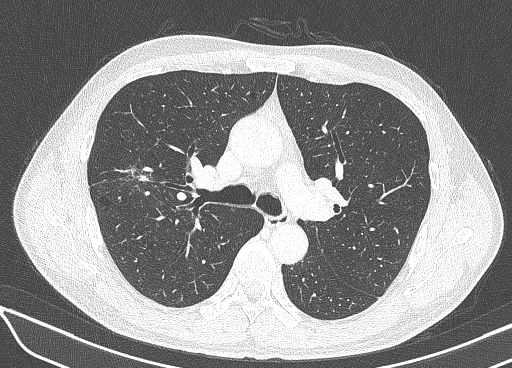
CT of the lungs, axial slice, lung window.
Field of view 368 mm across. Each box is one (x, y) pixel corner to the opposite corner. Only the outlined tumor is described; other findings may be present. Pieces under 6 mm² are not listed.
{"findings": "There is a nodule in the right lung, surrounded by aerated lung, measuring about 19 by 14 mm on this slice.", "position": "(125, 164) to (149, 184).", "impression": "Primary lung cancer should be considered."}